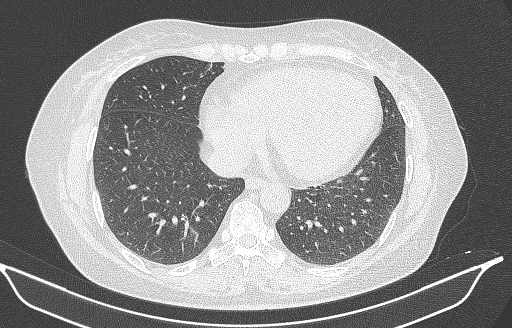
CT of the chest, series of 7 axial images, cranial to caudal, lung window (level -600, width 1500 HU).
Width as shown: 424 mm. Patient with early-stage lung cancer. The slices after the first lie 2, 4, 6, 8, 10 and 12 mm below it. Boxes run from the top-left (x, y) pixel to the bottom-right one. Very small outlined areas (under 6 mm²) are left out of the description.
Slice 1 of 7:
A nodule is seen within the lower right lung, with aerated lung around it, posteriorly; it measures about 1.2 x 1.0 cm here. Its bounding box is (184, 230) to (197, 241).
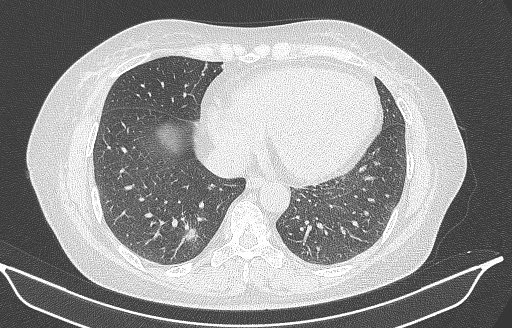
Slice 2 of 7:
It measures about 13 x 12 mm on this slice. Its bounding box is (183, 229) to (198, 242).
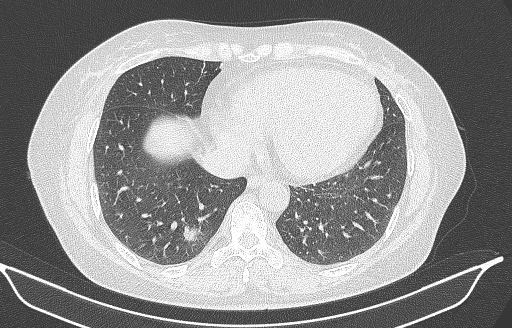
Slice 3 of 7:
The nodule measures about 17 x 14 mm here.
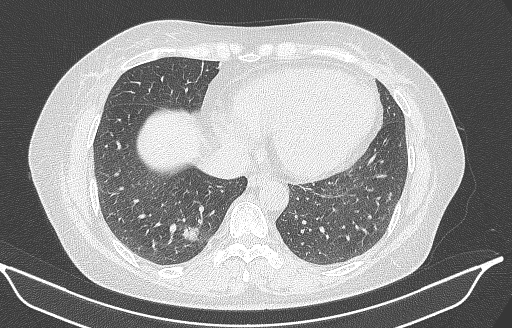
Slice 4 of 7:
The nodule measures about 1.8 x 1.4 cm here.
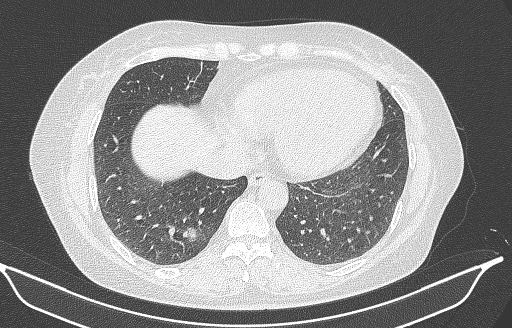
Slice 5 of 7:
The nodule measures about 17 x 14 mm here.
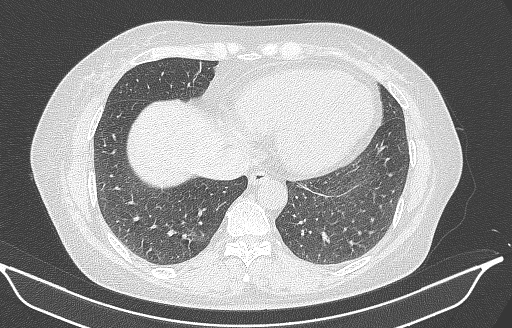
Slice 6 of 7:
At this level it is about 15 x 12 mm.
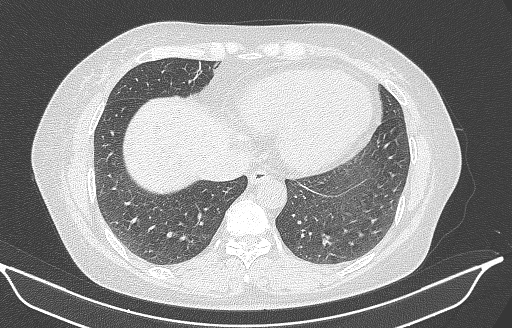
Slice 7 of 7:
The nodule measures about 14 x 8 mm here. Position: (181, 232) to (196, 240).
Conclusion: Nodule measuring 18 by 14 mm on its widest slice and 16 mm from top to bottom, volume about 1.7 mL. This is the known early-stage lung cancer.